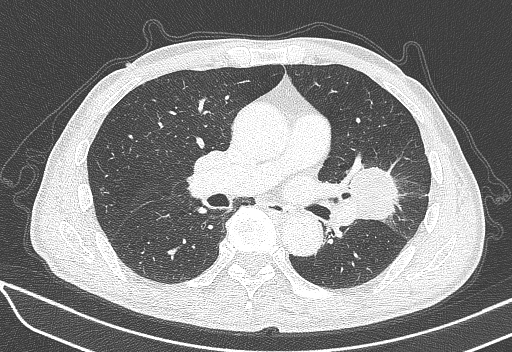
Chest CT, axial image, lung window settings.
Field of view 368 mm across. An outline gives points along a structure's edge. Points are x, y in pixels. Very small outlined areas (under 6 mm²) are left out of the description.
This slice shows a solid mass in the mid left lung, about 43 x 40 mm. Its edge follows (357, 166) (367, 166) (377, 168) (388, 174) (394, 180) (397, 187) (398, 195) (395, 206) (389, 215) (381, 217) (377, 220) (356, 219) (351, 215) (348, 190) (352, 184) (352, 180) (355, 177) (352, 174) (352, 171). Primary lung cancer should be considered.